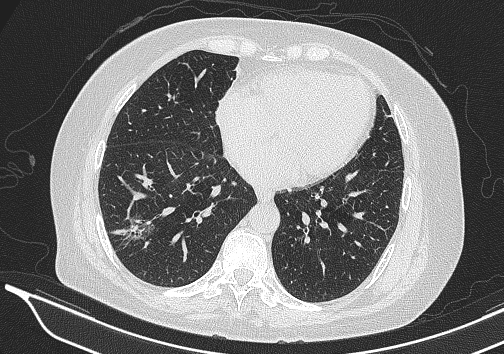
Thoracic CT, axial image through the lower lungs, lung window settings.
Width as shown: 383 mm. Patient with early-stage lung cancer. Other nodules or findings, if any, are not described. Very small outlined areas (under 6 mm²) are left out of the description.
On this image: A nodule is seen within the lower right lung, with aerated lung around it, posteriorly; it measures about 2.5 x 2.4 cm here.
Summary: This is the known early-stage lung cancer.